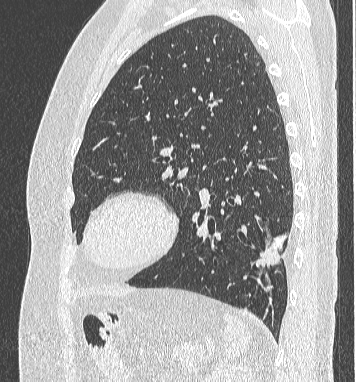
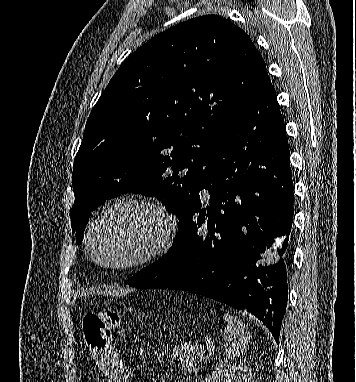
Chest CT, sagittal reconstruction through the left lung, shown in a lung window and a soft-tissue window.
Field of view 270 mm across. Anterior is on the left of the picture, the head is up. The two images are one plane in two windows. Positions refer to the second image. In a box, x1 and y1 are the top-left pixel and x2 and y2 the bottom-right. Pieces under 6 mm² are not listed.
Solid nodule in the lower left lung, toward the back, about 28 x 18 mm in this plane. It lies within x1=256 y1=240 x2=285 y2=269. Concerning for primary lung cancer.